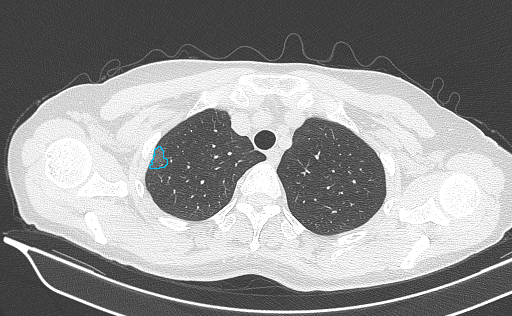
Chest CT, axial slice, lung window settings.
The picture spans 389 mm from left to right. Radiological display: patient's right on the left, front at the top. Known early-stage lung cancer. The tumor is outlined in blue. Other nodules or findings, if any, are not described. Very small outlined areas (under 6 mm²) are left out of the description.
Description: There is a nodule within the upper right lung, measuring about 17 x 12 mm on this slice. This slice lies near the upper end of the tumor.